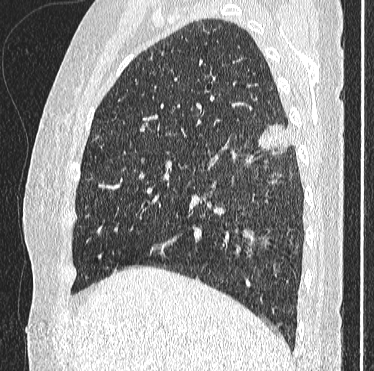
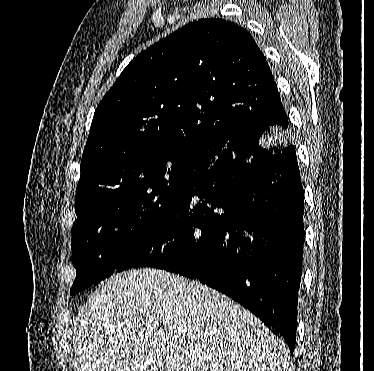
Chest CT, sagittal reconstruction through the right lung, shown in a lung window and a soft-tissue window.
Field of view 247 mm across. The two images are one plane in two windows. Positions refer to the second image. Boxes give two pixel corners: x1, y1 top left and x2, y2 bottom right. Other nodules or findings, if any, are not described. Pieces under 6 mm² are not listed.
Description: There is a solid nodule within the mid right lung, posteriorly, measuring about 2.5 x 2.2 cm on this plane. It lies within x1=256 y1=121 x2=288 y2=154.
Conclusion: Suspicious for primary lung cancer.